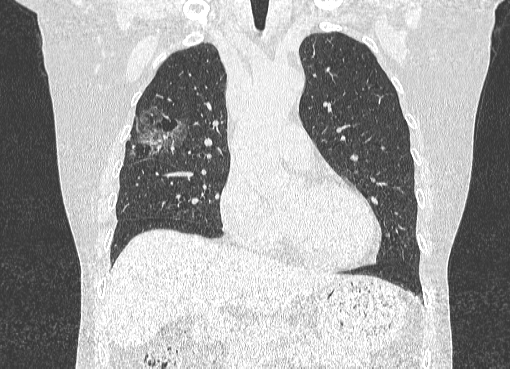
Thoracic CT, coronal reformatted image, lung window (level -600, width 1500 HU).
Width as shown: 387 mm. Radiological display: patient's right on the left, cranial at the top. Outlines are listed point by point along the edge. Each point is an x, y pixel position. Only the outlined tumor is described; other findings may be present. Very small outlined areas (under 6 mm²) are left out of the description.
A mass is seen within the mid right lung, with aerated lung around it; it measures about 46 by 46 mm here. Outline: 147,105 150,105 151,107 158,107 162,115 175,115 178,116 181,121 185,122 188,131 183,142 183,153 153,152 147,160 140,160 136,156 136,147 140,142 140,137 142,136 143,131 145,130 142,125 142,111. Concerning for primary lung cancer.